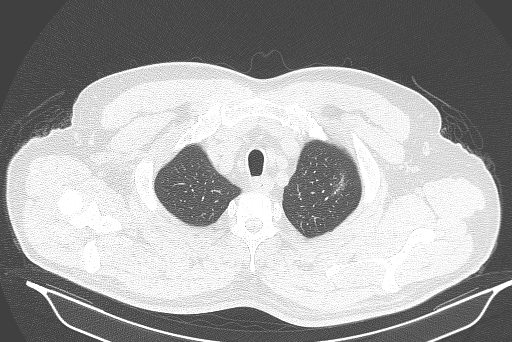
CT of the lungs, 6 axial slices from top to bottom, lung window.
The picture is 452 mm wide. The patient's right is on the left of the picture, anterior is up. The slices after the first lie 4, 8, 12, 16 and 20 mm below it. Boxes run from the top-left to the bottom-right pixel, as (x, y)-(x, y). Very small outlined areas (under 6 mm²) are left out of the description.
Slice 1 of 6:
A nodule is seen within the upper left lung, with aerated lung around it; it measures about 22 x 16 mm here. Position: (328, 174)-(346, 197).
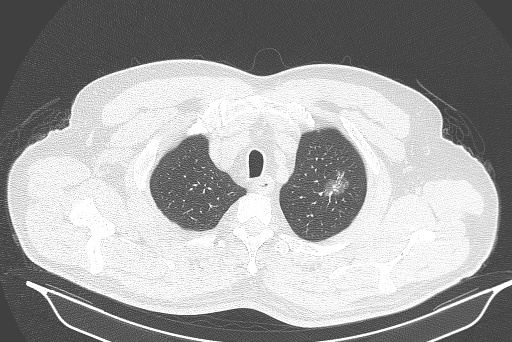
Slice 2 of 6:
At this level it is about 2.8 x 2.1 cm. Position: (322, 171)-(348, 196).
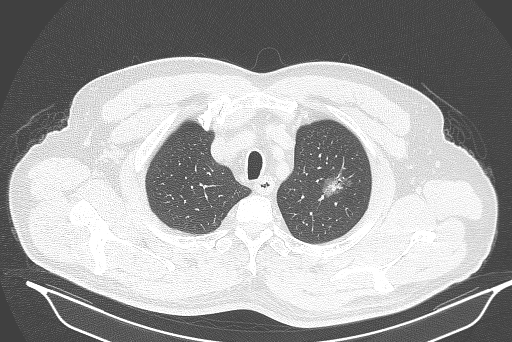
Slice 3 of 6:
At this level it is about 29 by 21 mm. Its bounding box is (321, 171)-(351, 199).
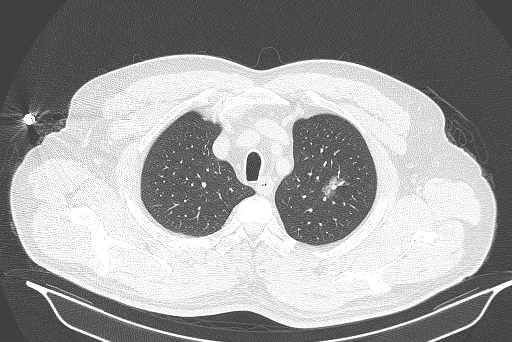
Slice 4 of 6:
At this level it is about 27 by 21 mm. Position: (321, 174)-(349, 198).
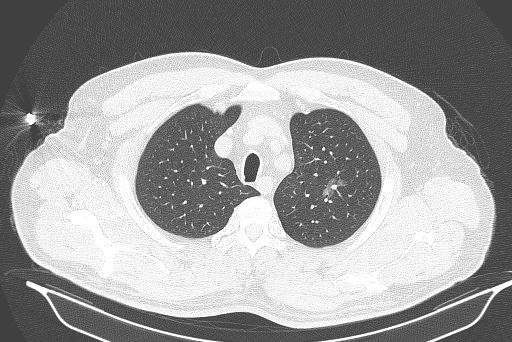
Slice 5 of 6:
The nodule measures about 24 x 18 mm here. Location on the image: (322, 179)-(346, 200).
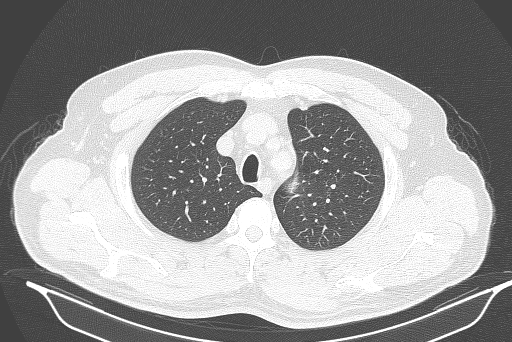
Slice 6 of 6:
It measures about 1.1 x 1.0 cm on this slice. This slice lies near the lower end of the tumor. It lies within (326, 183)-(335, 194).
Summary: The nodule measures 29 x 21 mm at its widest and spans 24 mm craniocaudally. Concerning for primary lung cancer.